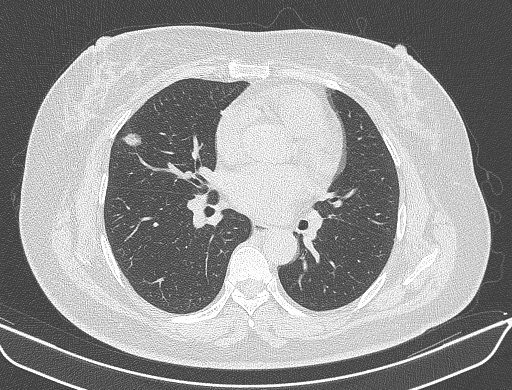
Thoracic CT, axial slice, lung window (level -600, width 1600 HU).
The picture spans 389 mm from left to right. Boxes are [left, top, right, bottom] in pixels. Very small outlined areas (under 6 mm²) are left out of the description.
A solid nodule is seen in the mid right lung, surrounded by aerated lung, anteriorly; it measures about 16 x 11 mm here. It lies within [122, 133, 141, 146]. Concerning for primary lung cancer.